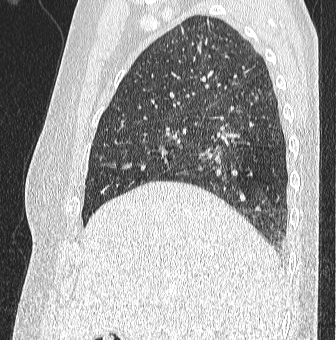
Thoracic CT, sagittal reformatted image through the right lung, lung window settings.
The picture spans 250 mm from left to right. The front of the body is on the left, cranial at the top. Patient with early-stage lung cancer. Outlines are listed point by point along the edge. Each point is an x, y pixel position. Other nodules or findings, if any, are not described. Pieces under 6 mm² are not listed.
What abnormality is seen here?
There is a lesion within the upper right lung, with aerated lung around it, measuring about 12 x 4 mm on this plane. Only the margin of the tumor lies in this plane.
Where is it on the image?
Its edge follows (198, 36) (200, 36) (201, 44) (200, 51) (198, 51) (197, 47).